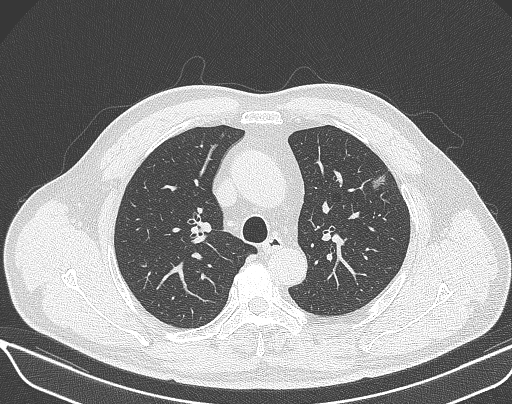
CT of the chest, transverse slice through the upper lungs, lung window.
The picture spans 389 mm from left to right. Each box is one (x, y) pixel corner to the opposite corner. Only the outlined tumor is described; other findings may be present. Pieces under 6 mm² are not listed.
There is a nodule within the upper left lung, with aerated lung around it, anteriorly, measuring about 14 x 13 mm on this slice. Location on the image: (372, 175) to (388, 189). Suspicious for primary lung cancer.